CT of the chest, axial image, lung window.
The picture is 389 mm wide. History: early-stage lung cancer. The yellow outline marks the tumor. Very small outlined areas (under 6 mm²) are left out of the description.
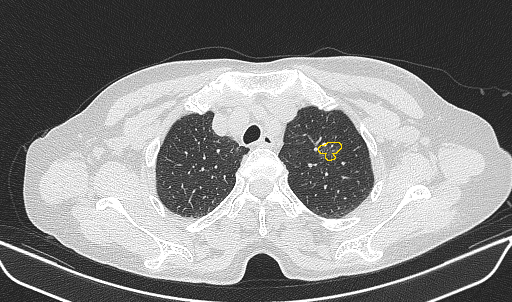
FINDINGS: There is a nodule in the upper left lung, surrounded by aerated lung, measuring about 17 x 13 mm on this slice.
Summary: In keeping with the known early-stage lung cancer.